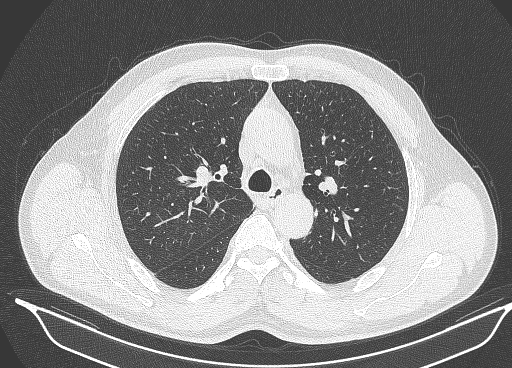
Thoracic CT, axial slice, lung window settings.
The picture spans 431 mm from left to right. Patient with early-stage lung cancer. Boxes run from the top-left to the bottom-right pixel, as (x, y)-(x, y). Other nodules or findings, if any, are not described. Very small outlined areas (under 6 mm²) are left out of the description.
On this image: Nodule in the right lung, surrounded by aerated lung, about 6 by 4 mm in this plane. The tumor is larger on the slices below. Location on the image: (177, 212)-(181, 216).